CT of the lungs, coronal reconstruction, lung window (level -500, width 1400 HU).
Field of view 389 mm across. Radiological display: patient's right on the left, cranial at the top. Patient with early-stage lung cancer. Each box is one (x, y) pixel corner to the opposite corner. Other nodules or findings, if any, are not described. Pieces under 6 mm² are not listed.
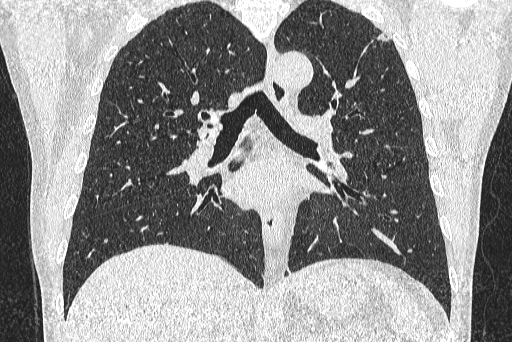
- Findings: There is a nodule in the upper left lung, measuring about 9 x 8 mm on this plane.
- Position: It lies within (375, 34) to (385, 42).
- Impression: This is the known early-stage lung cancer.